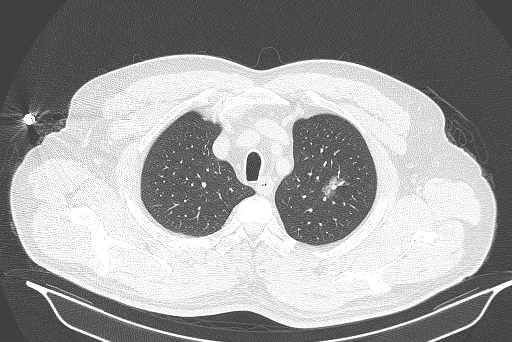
CT of the lungs, axial image at the level of the upper lung zones, lung window.
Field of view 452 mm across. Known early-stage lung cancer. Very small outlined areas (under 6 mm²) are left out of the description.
- Findings: Nodule within the upper left lung, with aerated lung around it, about 27 x 21 mm in this plane.
- Impression: This is the known early-stage lung cancer.